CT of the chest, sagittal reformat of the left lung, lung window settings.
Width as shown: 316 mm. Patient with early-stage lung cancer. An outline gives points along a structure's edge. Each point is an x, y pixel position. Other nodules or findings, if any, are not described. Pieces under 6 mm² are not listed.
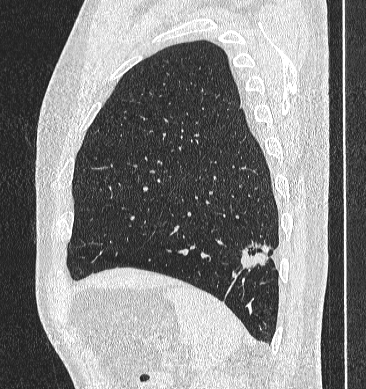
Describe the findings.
There is a mass in the lower left lung, surrounded by aerated lung, toward the back, measuring about 30 by 28 mm on this plane. This is the known early-stage lung cancer.
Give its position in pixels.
Its outline runs through 254,239 260,240 262,242 266,242 269,244 271,249 267,253 267,264 265,267 260,267 253,270 248,265 243,265 241,263 240,254 246,244 250,240.